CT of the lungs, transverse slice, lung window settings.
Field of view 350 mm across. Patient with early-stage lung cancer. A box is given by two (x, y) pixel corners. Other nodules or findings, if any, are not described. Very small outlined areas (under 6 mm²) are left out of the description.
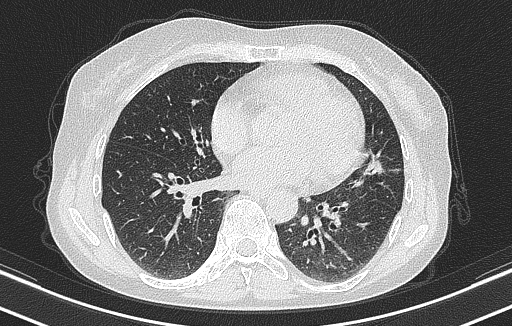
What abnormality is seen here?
There is a solid nodule in the lower left lung, surrounded by aerated lung, measuring about 14 x 12 mm on this slice. In keeping with the known early-stage lung cancer.
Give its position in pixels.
Its bounding box is (366, 157)-(382, 176).